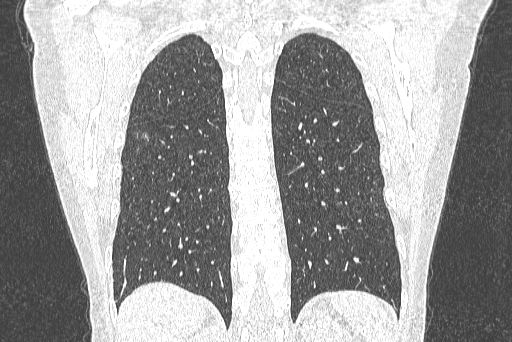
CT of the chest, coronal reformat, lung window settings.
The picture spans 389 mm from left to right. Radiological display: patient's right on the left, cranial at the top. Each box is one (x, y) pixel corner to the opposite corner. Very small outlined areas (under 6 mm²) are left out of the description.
Description: Nodule within the mid right lung, with aerated lung around it, about 10 by 7 mm in this plane. Only the margin of the tumor lies in this plane. Its bounding box is (143, 132) to (153, 140).